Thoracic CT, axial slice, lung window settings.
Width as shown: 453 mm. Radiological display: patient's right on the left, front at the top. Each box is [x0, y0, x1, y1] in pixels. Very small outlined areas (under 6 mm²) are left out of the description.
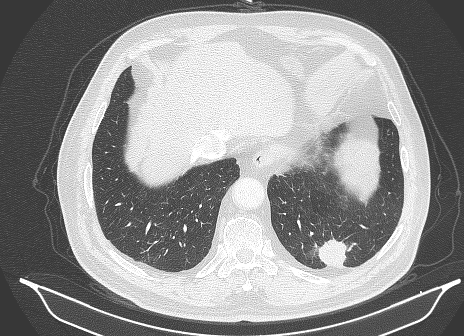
There is a solid mass in the lower left lung, toward the back, measuring about 33 x 30 mm on this slice. Position: [317, 238, 349, 268]. Primary lung cancer should be considered.